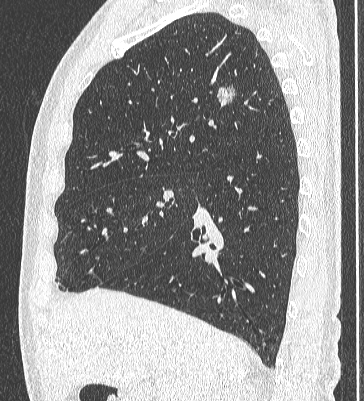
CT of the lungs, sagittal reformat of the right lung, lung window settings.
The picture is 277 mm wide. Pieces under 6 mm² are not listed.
A nodule is seen in the upper right lung, surrounded by aerated lung, posteriorly; it measures about 2.0 x 1.5 cm here. Concerning for primary lung cancer.